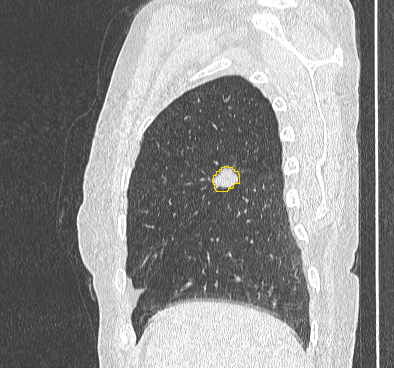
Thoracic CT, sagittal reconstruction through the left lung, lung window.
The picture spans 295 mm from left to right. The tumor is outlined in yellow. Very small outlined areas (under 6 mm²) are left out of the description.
This plane shows a solid nodule in the mid left lung, surrounded by aerated lung, about 21 x 16 mm. Suspicious for primary lung cancer.